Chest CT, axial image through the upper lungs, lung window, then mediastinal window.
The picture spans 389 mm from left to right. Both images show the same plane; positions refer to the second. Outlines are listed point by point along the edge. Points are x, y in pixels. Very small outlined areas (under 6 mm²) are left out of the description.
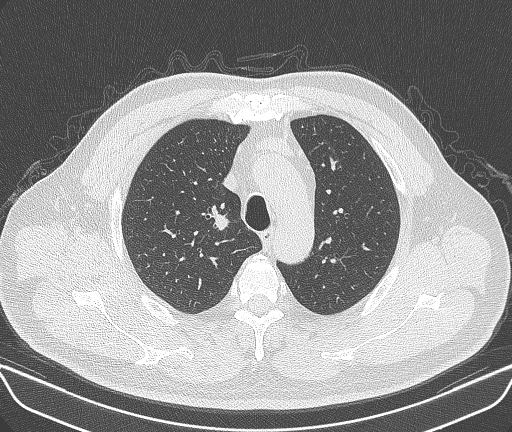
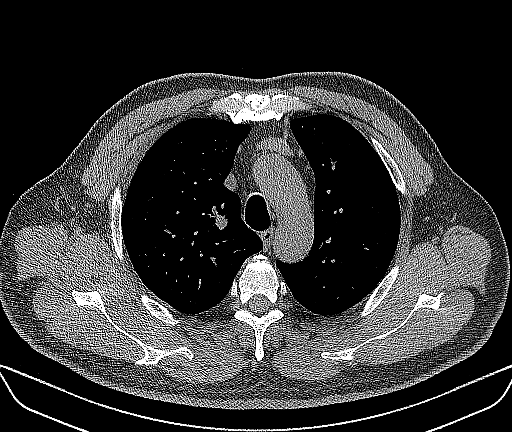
Solid nodule in the upper right lung, about 1.7 x 1.4 cm in this plane. It has a median CT number of about 20 HU. Its edge follows 215,211 218,211 223,216 225,216 230,222 228,225 226,224 225,225 222,231 214,227 213,219 214,217 212,216. Primary lung cancer should be considered.